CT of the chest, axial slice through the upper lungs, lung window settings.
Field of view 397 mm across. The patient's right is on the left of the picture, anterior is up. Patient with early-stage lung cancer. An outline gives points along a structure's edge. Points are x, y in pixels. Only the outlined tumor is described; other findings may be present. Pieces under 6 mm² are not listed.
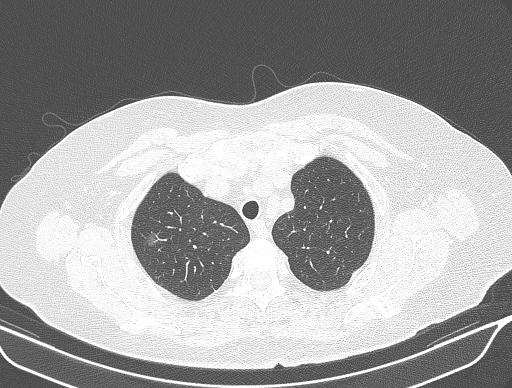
- Findings: A pure ground-glass nodule is seen within the upper right lung, with aerated lung around it; it measures about 14 x 12 mm here.
- Position: 153,234 159,235 162,239 161,246 155,250 148,244 147,239 148,235.
- Impression: This is the known early-stage lung cancer.